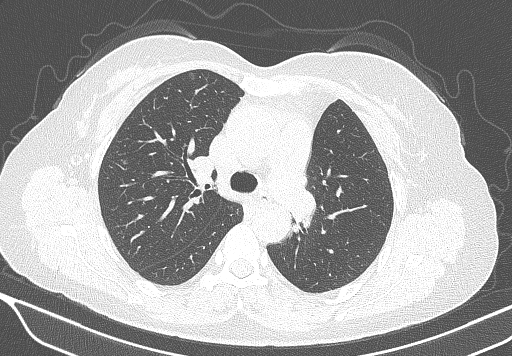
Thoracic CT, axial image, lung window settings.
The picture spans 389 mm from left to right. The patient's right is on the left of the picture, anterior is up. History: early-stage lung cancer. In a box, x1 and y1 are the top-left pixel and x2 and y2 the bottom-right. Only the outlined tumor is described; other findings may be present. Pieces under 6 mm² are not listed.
- Findings: Nodule in the right lung, surrounded by aerated lung, about 10 x 9 mm in this plane.
- Position: It lies within x1=119 y1=159 x2=129 y2=168.
- Impression: This is the known early-stage lung cancer.